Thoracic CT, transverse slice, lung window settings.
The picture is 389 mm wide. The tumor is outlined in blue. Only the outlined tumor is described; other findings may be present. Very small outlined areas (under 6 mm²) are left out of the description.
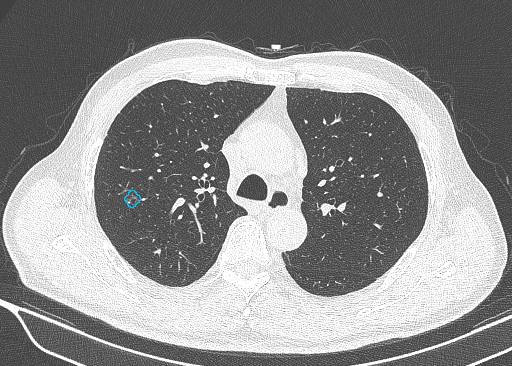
{"findings": "A nodule is seen in the right lung, surrounded by aerated lung; it measures about 12 x 11 mm here.", "impression": "Concerning for primary lung cancer."}